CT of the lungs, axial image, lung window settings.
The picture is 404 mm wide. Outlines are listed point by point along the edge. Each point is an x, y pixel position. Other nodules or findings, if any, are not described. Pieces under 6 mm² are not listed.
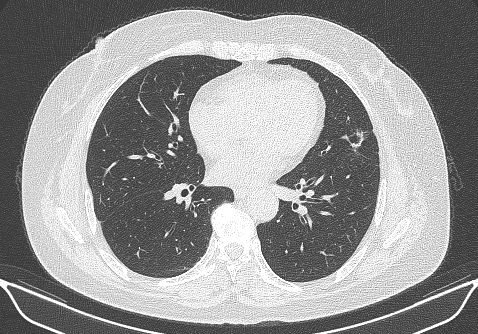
Nodule within the left lung, with aerated lung around it, about 1.3 x 1.2 cm in this plane. Outline: (356, 139) (362, 144) (362, 149) (359, 152) (352, 150) (350, 151) (352, 149) (350, 148) (352, 146) (351, 143). Primary lung cancer should be considered.